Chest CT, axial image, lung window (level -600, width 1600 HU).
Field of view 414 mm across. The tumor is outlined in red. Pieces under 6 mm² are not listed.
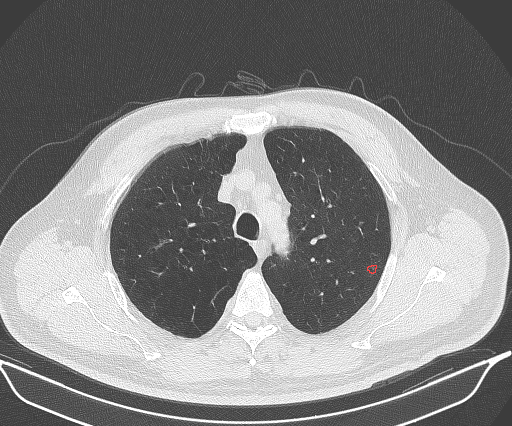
There is a nodule in the upper left lung, surrounded by aerated lung, measuring about 7 by 6 mm on this slice. Suspicious for primary lung cancer.